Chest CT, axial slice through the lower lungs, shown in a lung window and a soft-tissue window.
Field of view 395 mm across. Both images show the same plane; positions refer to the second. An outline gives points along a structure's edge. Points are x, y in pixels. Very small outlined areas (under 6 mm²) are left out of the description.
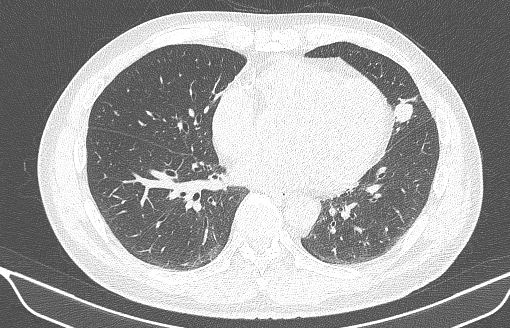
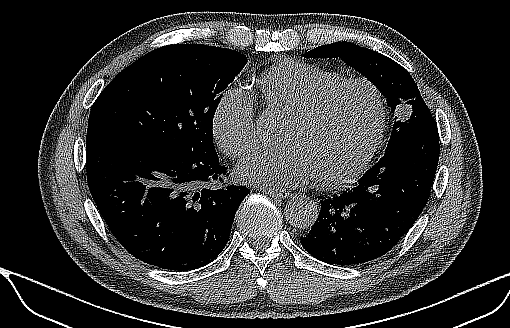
Description: A solid nodule is seen within the lower left lung; it measures about 2.0 x 1.7 cm here. Its outline runs through 402,99 407,99 413,107 412,117 410,121 406,123 403,122 399,123 393,118 394,116 393,112 395,109 394,106 399,100.
Conclusion: Primary lung cancer should be considered.